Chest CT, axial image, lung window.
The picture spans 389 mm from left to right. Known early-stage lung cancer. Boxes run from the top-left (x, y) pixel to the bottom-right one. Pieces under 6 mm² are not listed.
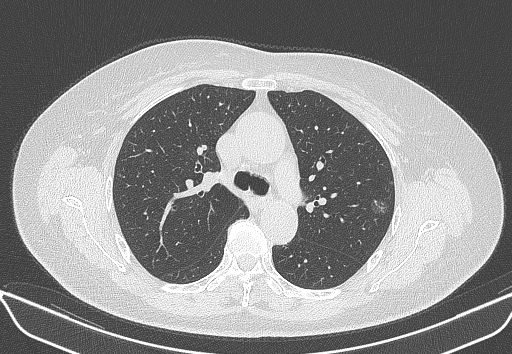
FINDINGS: A nodule is seen within the left lung, with aerated lung around it; it measures about 14 by 11 mm here. Position: (372, 200) to (388, 215).
IMPRESSION: In keeping with the known early-stage lung cancer.